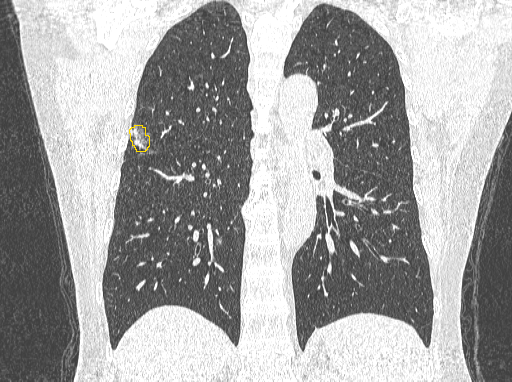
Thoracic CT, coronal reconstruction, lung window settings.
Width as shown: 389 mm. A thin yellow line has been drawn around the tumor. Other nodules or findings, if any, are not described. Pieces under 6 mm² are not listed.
A nodule is seen within the mid right lung; it measures about 20 x 13 mm here. Suspicious for primary lung cancer.